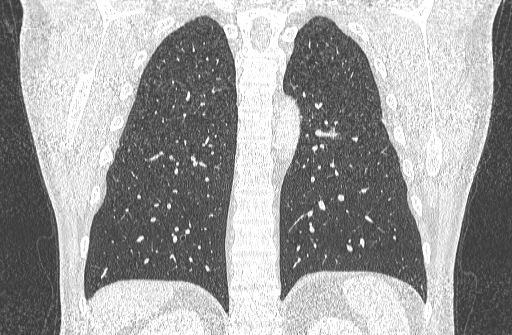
CT of the lungs, coronal reconstruction, lung window.
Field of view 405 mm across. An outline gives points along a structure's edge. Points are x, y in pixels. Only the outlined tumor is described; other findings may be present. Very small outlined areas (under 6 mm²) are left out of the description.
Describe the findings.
This plane shows a nodule in the mid left lung, surrounded by aerated lung, about 1.3 x 1.2 cm. Suspicious for primary lung cancer.
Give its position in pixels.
Its edge follows 331,125 335,125 339,129 339,138 328,138 328,133.